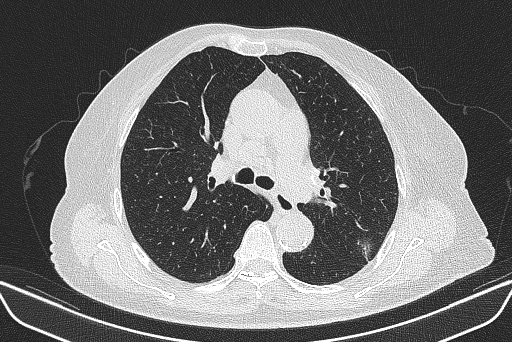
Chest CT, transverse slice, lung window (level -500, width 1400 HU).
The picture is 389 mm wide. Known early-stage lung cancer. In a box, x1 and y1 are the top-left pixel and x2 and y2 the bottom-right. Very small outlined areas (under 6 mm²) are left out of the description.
This slice shows a nodule in the left lung, toward the back, about 1.8 x 1.5 cm. Its bounding box is x1=357 y1=237 x2=376 y2=259. In keeping with the known early-stage lung cancer.